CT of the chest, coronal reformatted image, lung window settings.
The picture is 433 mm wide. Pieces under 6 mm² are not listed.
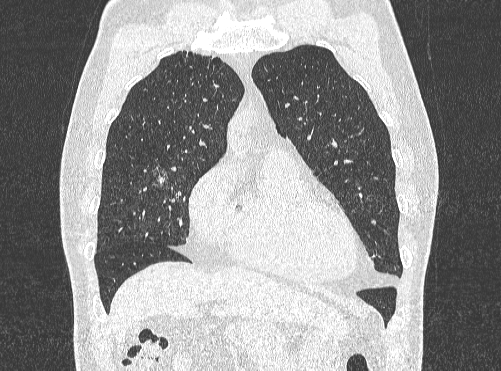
On this image: A ground-glass nodule is seen within the mid right lung, with aerated lung around it; it measures about 17 by 13 mm here.
Conclusion: Suspicious for primary lung cancer.